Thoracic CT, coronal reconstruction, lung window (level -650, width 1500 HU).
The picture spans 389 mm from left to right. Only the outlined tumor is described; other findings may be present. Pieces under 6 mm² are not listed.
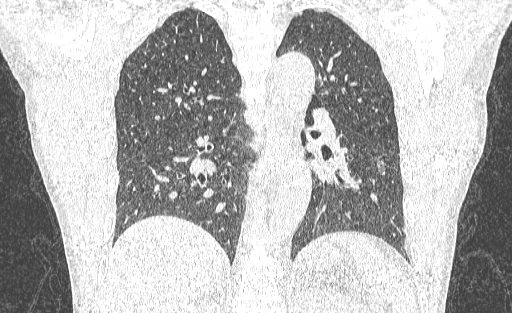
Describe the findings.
There is a nodule within the left lung, with aerated lung around it, measuring about 15 x 11 mm on this plane. Suspicious for primary lung cancer.